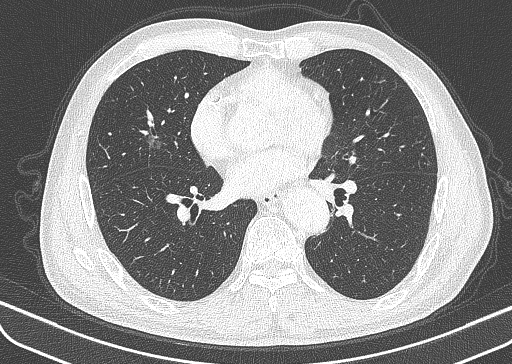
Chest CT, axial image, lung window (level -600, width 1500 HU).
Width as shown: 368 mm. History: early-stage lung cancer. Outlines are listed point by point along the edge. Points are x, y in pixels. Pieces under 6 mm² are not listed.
{"findings": "This slice shows a nodule within the mid right lung, with aerated lung around it, about 14 x 12 mm.", "position": "(150, 132) (152, 132) (153, 134) (158, 133) (160, 136) (162, 145) (158, 149) (151, 148) (148, 146) (148, 140) (146, 139) (146, 136) (149, 136).", "impression": "In keeping with the known early-stage lung cancer."}